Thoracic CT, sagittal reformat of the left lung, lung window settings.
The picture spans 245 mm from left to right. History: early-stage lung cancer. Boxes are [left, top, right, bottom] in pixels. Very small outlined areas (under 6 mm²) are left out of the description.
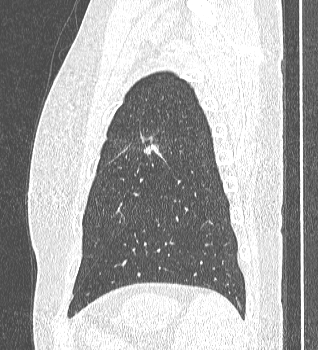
{"findings": "The outlined tumor is cut in two separate parts on this plane. The tumor lies within the mid left lung, with aerated lung around it. Part 1 measures about 17 x 11 mm. Part 2 measures about 5 x 4 mm.", "position": "Part 1. Position: [144, 135, 157, 155]. Part 2. It lies within [141, 135, 144, 140].", "impression": "In keeping with the known early-stage lung cancer."}